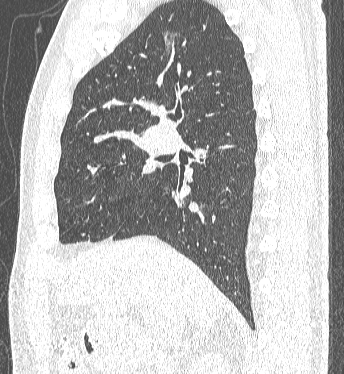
Chest CT, sagittal reformat of the right lung, lung window settings.
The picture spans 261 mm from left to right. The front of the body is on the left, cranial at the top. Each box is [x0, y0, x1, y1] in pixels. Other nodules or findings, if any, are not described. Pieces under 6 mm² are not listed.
There is a nodule within the upper right lung, with aerated lung around it, measuring about 22 by 15 mm on this plane. Its bounding box is [163, 26, 181, 53]. Primary lung cancer should be considered.